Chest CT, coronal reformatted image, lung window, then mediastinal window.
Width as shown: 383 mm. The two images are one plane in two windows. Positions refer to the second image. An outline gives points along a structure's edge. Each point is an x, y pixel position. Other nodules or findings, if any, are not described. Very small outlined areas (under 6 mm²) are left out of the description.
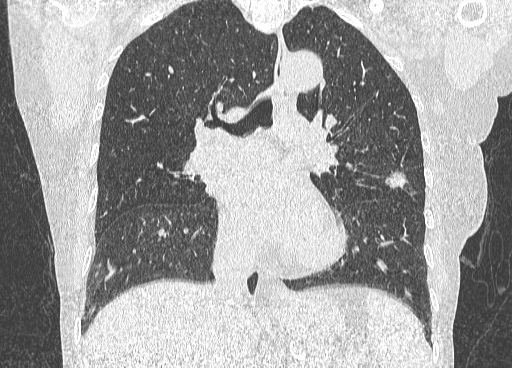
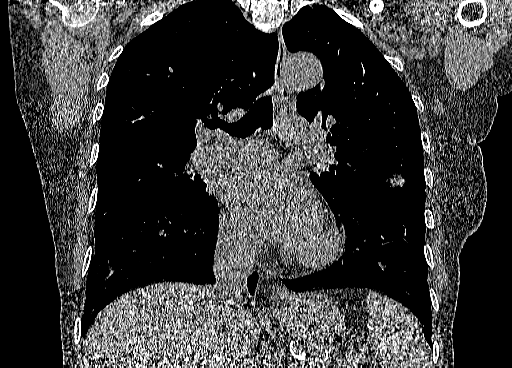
There is a solid nodule in the mid left lung, surrounded by aerated lung, measuring about 17 x 16 mm on this plane. Its outline runs through 394,172 404,172 405,174 406,185 403,186 401,190 395,190 392,189 390,186 387,186 386,176 392,175. Suspicious for primary lung cancer.